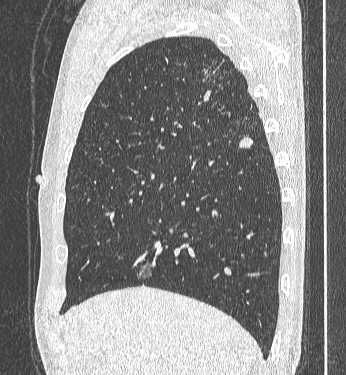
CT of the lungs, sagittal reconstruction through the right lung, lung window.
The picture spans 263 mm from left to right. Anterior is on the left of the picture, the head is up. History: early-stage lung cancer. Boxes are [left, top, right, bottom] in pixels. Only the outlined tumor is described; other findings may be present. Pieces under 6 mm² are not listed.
Nodule within the lower right lung, with aerated lung around it, about 1.5 x 1.3 cm in this plane. It lies within [137, 262, 152, 278]. In keeping with the known early-stage lung cancer.